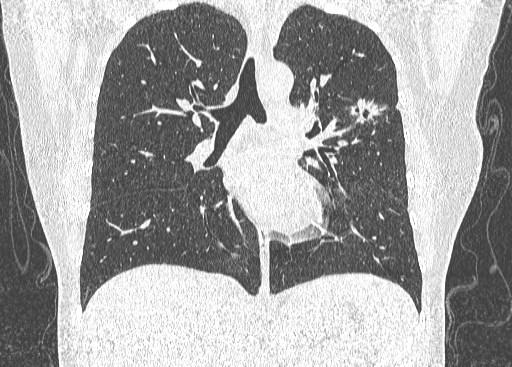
CT of the lungs, coronal reconstruction, lung window.
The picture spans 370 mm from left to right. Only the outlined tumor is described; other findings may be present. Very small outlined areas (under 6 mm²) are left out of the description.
Findings: A nodule is seen within the left lung, with aerated lung around it; it measures about 2.5 x 2.1 cm here.
IMPRESSION: Primary lung cancer should be considered.